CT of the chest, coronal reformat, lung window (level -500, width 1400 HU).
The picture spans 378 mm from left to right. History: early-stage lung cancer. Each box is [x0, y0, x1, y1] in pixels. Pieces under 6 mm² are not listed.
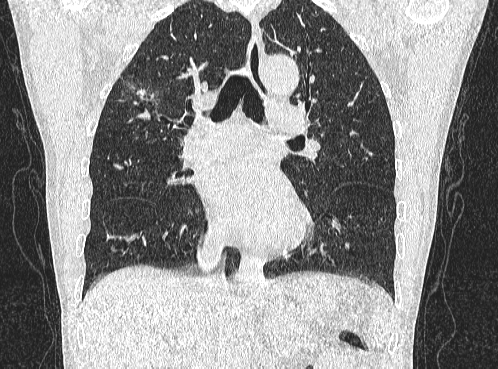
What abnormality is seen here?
The outlined tumor is cut in two separate parts on this plane. The tumor lies within the right lung, with aerated lung around it. Part 1 measures about 19 by 12 mm. Part 2 measures about 7 by 5 mm. In keeping with the known early-stage lung cancer.
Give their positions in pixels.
Part 1. Its bounding box is [127, 83, 149, 98]. Part 2. Position: [151, 90, 157, 96].